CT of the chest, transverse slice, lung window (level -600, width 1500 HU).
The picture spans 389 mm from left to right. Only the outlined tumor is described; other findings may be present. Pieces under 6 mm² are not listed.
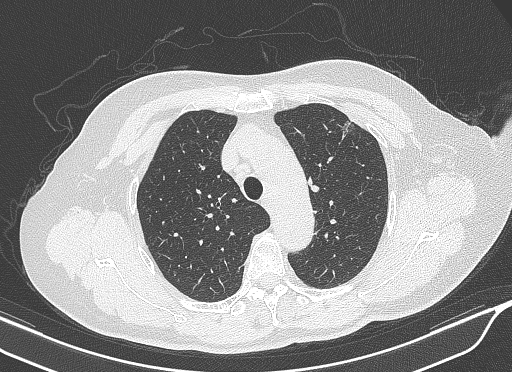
On this image: There is a nodule within the upper left lung, toward the front, measuring about 1.7 x 1.3 cm on this slice.
Summary: Concerning for primary lung cancer.